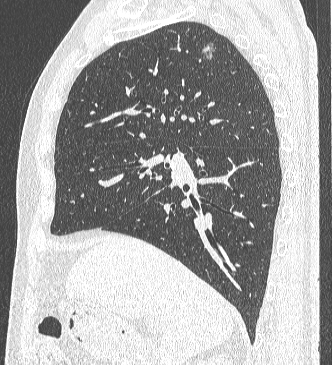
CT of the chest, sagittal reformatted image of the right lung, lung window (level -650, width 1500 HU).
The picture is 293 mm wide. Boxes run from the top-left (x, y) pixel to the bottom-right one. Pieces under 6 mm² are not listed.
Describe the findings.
A nodule is seen within the upper right lung, with aerated lung around it; it measures about 20 by 13 mm here. Primary lung cancer should be considered.
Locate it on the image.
Location on the image: (200, 40) to (214, 60).